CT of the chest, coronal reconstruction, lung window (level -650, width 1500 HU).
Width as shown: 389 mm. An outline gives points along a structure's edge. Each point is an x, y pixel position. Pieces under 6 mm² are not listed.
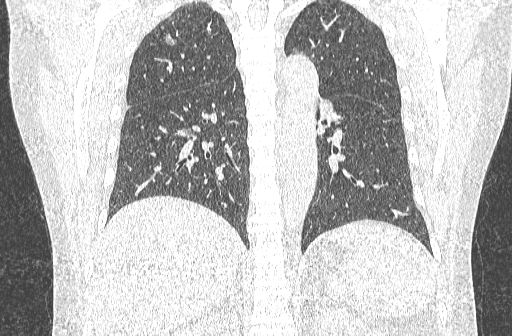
Description: There is a nodule in the upper right lung, surrounded by aerated lung, measuring about 11 by 9 mm on this plane. Its edge follows (168, 33) (173, 38) (176, 39) (176, 42) (174, 45) (169, 46) (167, 42) (165, 41) (165, 36).
Conclusion: Primary lung cancer should be considered.